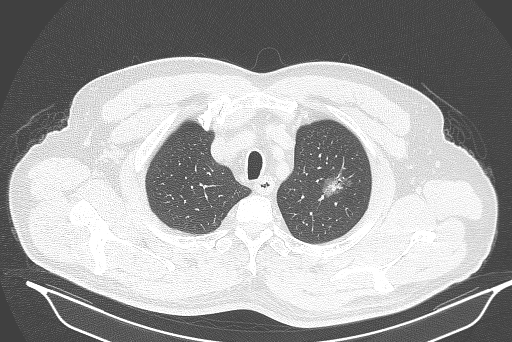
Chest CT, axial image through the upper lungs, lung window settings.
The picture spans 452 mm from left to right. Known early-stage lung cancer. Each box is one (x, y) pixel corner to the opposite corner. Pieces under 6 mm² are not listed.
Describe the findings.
Nodule in the upper left lung, surrounded by aerated lung, about 29 x 21 mm in this plane. In keeping with the known early-stage lung cancer.
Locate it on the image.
Position: (321, 171) to (351, 199).